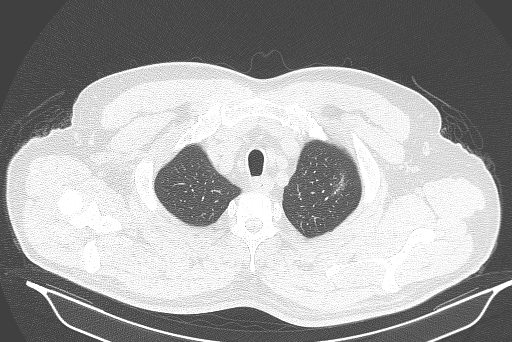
Chest CT, axial image, lung window.
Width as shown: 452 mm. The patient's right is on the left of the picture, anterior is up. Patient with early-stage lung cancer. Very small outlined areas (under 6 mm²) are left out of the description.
A nodule is seen in the upper left lung, surrounded by aerated lung; it measures about 22 by 16 mm here. In keeping with the known early-stage lung cancer.